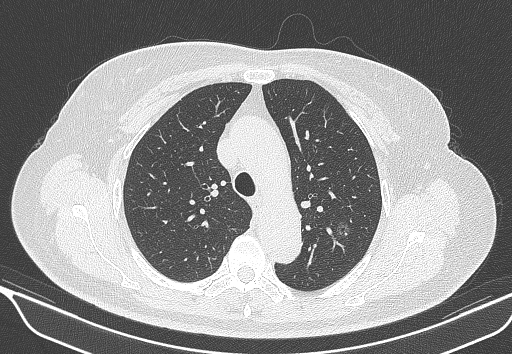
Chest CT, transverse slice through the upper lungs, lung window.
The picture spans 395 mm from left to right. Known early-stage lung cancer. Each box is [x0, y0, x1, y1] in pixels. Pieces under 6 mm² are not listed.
Findings: A nodule is seen within the upper left lung, with aerated lung around it, toward the back; it measures about 15 x 13 mm here. Location on the image: [335, 223, 353, 239].
IMPRESSION: This is the known early-stage lung cancer.